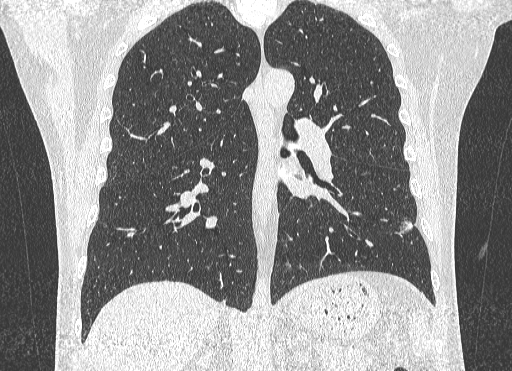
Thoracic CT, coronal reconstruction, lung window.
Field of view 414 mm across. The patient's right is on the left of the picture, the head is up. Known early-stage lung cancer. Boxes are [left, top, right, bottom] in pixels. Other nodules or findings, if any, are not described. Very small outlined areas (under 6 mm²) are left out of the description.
Nodule within the lower left lung, with aerated lung around it, about 1.7 x 1.3 cm in this plane. It lies within [394, 219, 413, 235]. In keeping with the known early-stage lung cancer.